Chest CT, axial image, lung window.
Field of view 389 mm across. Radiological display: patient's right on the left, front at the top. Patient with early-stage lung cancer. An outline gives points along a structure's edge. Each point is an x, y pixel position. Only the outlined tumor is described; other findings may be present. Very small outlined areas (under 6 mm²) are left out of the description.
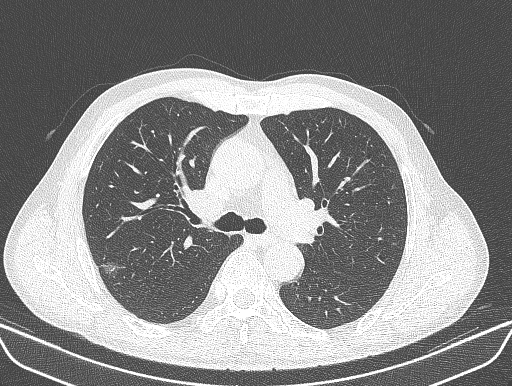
FINDINGS: This slice shows a nodule within the right lung, with aerated lung around it, posteriorly, about 1.5 x 1.1 cm. Its edge follows (110, 262) (113, 262) (121, 266) (122, 268) (121, 271) (113, 276) (107, 274) (103, 268) (104, 264) (106, 265).
Conclusion: This is the known early-stage lung cancer.